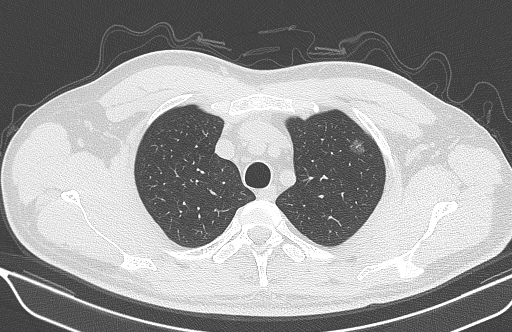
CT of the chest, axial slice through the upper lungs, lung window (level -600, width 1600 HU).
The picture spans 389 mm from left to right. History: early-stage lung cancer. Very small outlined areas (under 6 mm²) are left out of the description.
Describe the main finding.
This slice shows a pure ground-glass nodule within the upper left lung, with aerated lung around it, anteriorly, about 16 x 11 mm. This is the known early-stage lung cancer.